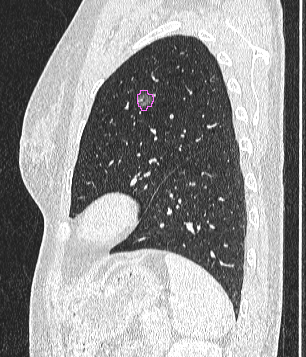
CT of the chest, sagittal reformatted image of the left lung, lung window (level -500, width 1400 HU).
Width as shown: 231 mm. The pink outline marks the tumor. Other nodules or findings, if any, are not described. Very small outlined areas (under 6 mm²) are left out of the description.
FINDINGS: A nodule is seen in the left lung, surrounded by aerated lung; it measures about 15 x 12 mm here.
IMPRESSION: Suspicious for primary lung cancer.